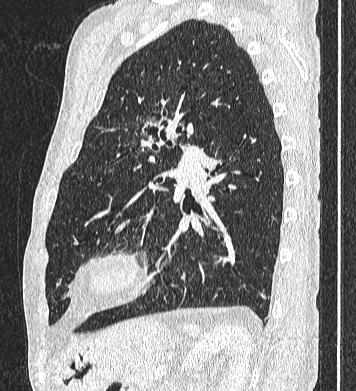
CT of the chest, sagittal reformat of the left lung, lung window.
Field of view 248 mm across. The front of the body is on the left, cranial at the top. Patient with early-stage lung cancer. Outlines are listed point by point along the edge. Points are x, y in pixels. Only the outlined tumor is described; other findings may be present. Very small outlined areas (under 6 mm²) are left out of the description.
FINDINGS: There is a mass in the mid left lung, surrounded by aerated lung, measuring about 30 by 23 mm on this plane. Outline: (146, 118) (149, 121) (173, 122) (175, 125) (175, 141) (172, 143) (169, 141) (168, 136) (162, 134) (161, 136) (156, 137) (158, 139) (158, 144) (156, 146) (151, 144) (152, 136) (149, 137) (149, 143) (142, 143) (142, 138) (136, 134) (136, 125) (145, 124).
Conclusion: This is the known early-stage lung cancer.